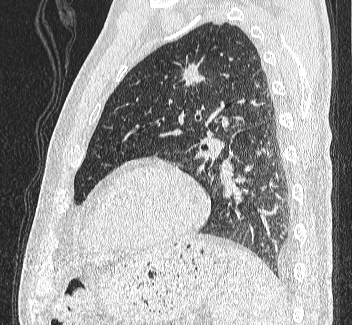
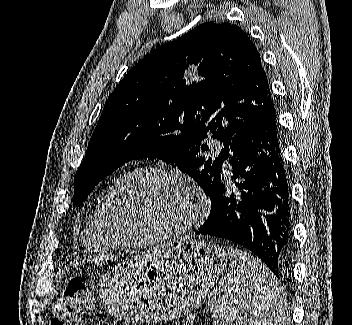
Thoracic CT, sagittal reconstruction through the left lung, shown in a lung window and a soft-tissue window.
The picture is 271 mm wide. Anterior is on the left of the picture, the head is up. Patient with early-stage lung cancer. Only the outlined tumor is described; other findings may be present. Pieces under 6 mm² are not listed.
Description: A solid nodule is seen in the left lung, surrounded by aerated lung; it measures about 2.0 x 1.7 cm here.
Conclusion: This is the known early-stage lung cancer.